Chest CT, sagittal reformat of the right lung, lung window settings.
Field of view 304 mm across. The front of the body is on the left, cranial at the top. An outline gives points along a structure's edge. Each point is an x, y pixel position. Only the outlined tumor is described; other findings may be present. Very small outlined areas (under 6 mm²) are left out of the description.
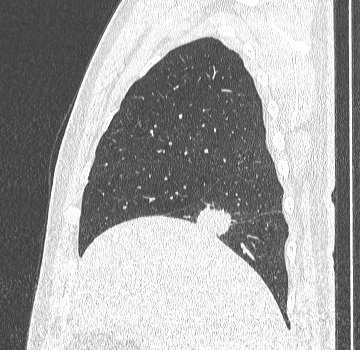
Description: This plane shows a solid lesion within the lower right lung, about 29 by 24 mm. Its outline runs through (205, 206) (208, 206) (210, 209) (212, 208) (212, 206) (216, 206) (218, 211) (223, 211) (230, 216) (230, 221) (227, 224) (228, 229) (224, 229) (222, 234) (214, 234) (212, 230) (200, 227) (197, 217).
IMPRESSION: Concerning for primary lung cancer.